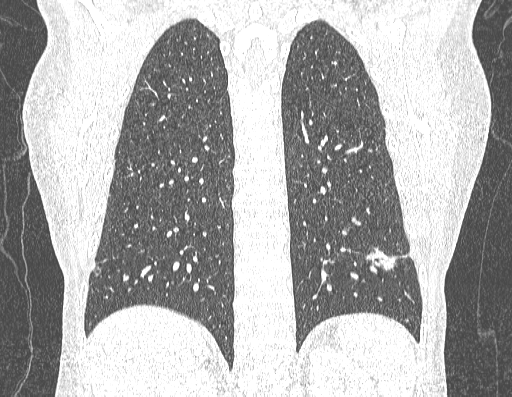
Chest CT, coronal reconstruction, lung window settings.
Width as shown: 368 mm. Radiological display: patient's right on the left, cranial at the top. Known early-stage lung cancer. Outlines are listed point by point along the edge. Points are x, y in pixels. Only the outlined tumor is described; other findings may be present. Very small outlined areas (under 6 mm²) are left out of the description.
There is a solid nodule in the lower left lung, surrounded by aerated lung, measuring about 2.8 x 1.6 cm on this plane. Its outline runs through 380,249 383,249 386,253 395,256 397,253 404,253 405,258 398,259 394,263 391,269 384,270 381,266 374,265 372,262 369,262 367,259 368,253 370,252 374,253 376,250. This is the known early-stage lung cancer.